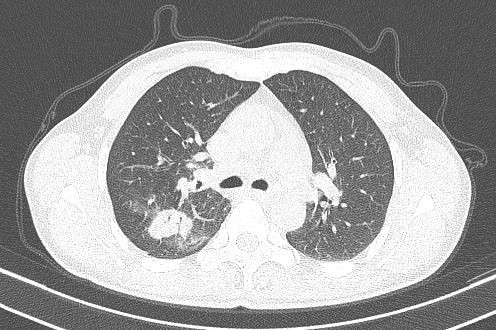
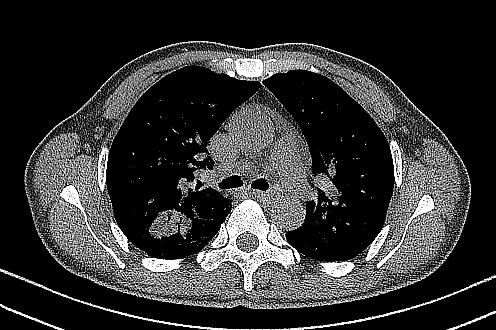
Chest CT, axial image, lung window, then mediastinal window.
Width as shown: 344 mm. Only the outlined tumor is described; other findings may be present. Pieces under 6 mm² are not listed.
{"findings": "There is a solid mass in the right lung, surrounded by aerated lung, posteriorly, measuring about 3.3 x 2.4 cm on this slice.", "impression": "Concerning for primary lung cancer."}